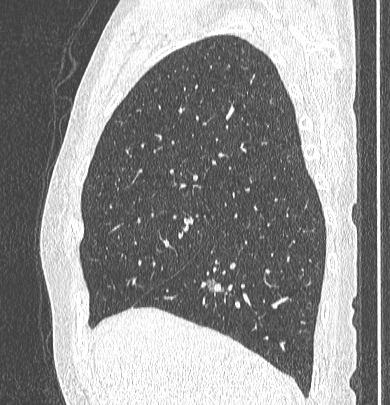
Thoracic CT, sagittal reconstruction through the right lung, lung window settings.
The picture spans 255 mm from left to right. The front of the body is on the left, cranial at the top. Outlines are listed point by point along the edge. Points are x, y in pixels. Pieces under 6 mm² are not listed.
There is a nodule within the lower right lung, with aerated lung around it, measuring about 1.4 x 1.0 cm on this plane. This plane passes near the tumor's edge. Outline: 209,278 220,281 220,292 210,291 208,284 204,283 204,280 208,280.